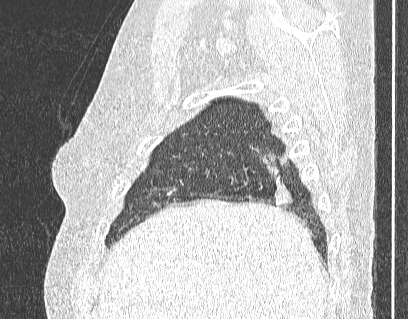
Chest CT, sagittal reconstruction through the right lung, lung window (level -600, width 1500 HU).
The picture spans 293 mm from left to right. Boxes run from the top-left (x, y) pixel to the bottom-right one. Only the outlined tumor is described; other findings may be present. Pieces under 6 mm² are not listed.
Two separate areas of tumor are outlined on this plane. The tumor lies within the lower right lung, posteriorly. Part 1 measures about 13 x 9 mm. Part 2 measures about 15 by 9 mm. This plane passes near the tumor's edge. Part 1. Location on the image: (275, 179) to (288, 194). Part 2. Position: (264, 153) to (275, 173).